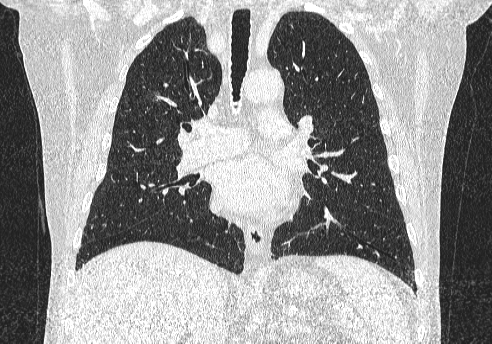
Chest CT, coronal reformatted image, lung window (level -500, width 1400 HU).
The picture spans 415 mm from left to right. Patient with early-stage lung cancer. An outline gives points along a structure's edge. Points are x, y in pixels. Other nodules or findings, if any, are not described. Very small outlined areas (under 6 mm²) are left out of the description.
On this image: Nodule in the right lung, surrounded by aerated lung, about 16 by 10 mm in this plane. Its edge follows (152, 91) (156, 91) (158, 95) (160, 94) (162, 95) (161, 100) (156, 108) (154, 108) (153, 106) (154, 102) (151, 98).
Conclusion: In keeping with the known early-stage lung cancer.